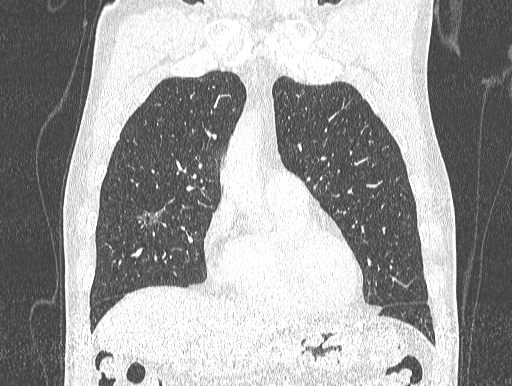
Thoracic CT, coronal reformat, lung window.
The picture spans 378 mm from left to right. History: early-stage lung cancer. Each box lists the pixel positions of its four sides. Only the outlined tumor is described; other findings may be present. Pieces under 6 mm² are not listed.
Description: A lesion is seen in the lower right lung, surrounded by aerated lung; it measures about 23 by 22 mm here. Location on the image: left=138, top=207, right=165, bottom=228.
IMPRESSION: This is the known early-stage lung cancer.